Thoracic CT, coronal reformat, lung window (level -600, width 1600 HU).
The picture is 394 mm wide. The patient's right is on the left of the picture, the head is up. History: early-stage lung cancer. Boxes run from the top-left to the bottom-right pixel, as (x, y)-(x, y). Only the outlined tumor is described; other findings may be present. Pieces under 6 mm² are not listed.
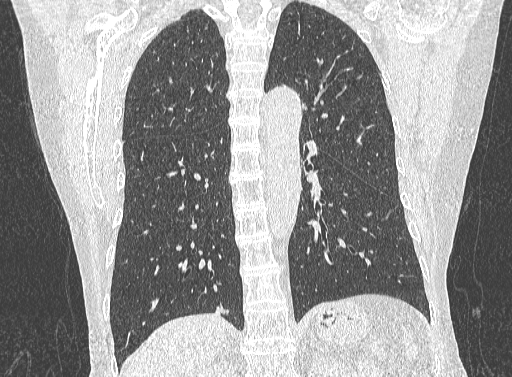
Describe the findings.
Nodule within the lower right lung, about 10 x 8 mm in this plane. This is the known early-stage lung cancer.
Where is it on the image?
Its bounding box is (216, 305)-(228, 313).